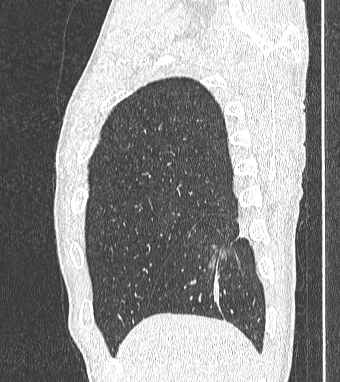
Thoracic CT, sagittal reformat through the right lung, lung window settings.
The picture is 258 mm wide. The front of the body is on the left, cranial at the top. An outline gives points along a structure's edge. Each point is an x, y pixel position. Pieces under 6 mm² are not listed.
Findings: There is a lesion in the lower right lung, surrounded by aerated lung, toward the back, measuring about 19 by 14 mm on this plane. This plane passes near the tumor's edge. Its outline runs through 216,242 220,243 221,245 220,253 221,254 225,250 228,254 228,257 225,260 221,257 217,264 213,266 210,264 210,261 214,256 212,245 213,243.